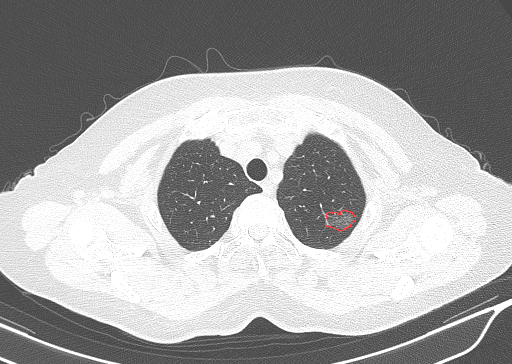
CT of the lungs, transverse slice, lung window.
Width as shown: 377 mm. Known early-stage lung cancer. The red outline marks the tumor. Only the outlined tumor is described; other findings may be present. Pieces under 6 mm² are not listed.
FINDINGS: There is a pure ground-glass nodule within the upper left lung, with aerated lung around it, toward the back, measuring about 22 by 15 mm on this slice.
Impression: In keeping with the known early-stage lung cancer.